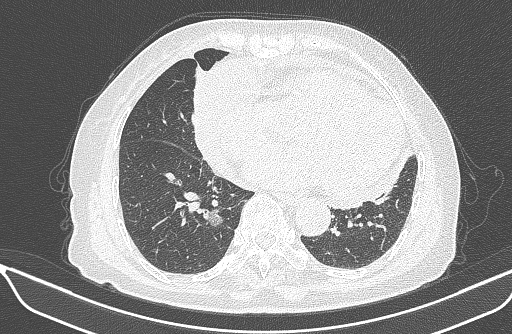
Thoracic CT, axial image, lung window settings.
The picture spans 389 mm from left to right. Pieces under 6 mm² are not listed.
There is a nodule within the lower right lung, posteriorly, measuring about 16 by 14 mm on this slice. Suspicious for primary lung cancer.